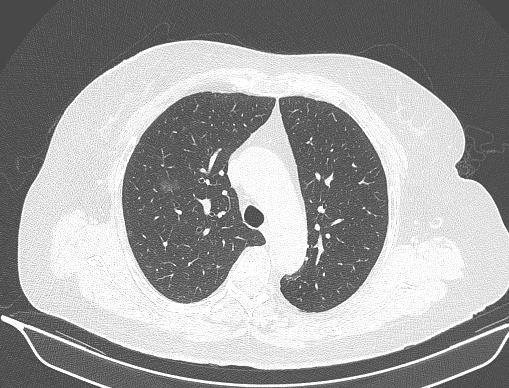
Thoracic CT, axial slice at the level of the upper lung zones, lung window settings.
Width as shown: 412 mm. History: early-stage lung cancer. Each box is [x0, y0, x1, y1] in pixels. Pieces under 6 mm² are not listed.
On this image: This slice shows a ground-glass nodule in the upper right lung, surrounded by aerated lung, about 20 x 18 mm. It lies within [159, 175, 181, 194].
Conclusion: In keeping with the known early-stage lung cancer.